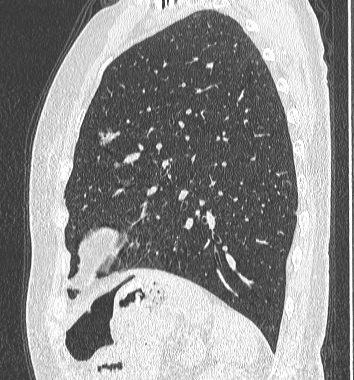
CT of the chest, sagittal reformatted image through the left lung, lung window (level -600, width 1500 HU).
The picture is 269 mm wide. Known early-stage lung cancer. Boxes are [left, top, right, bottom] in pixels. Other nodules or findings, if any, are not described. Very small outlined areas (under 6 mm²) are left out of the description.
A nodule is seen within the mid left lung, with aerated lung around it, anteriorly; it measures about 1.8 x 1.2 cm here. Its bounding box is [99, 129, 119, 146]. This is the known early-stage lung cancer.